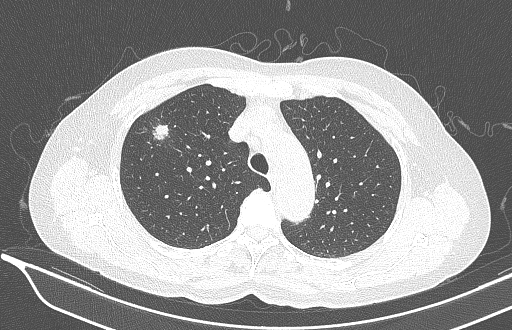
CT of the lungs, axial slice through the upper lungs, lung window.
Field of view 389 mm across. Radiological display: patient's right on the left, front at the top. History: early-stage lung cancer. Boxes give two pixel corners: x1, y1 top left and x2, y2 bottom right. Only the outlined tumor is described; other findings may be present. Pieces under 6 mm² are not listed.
- Findings: There is a solid nodule within the upper right lung, with aerated lung around it, anteriorly, measuring about 14 x 13 mm on this slice.
- Position: It lies within x1=153 y1=124 x2=168 y2=141.
- Impression: This is the known early-stage lung cancer.